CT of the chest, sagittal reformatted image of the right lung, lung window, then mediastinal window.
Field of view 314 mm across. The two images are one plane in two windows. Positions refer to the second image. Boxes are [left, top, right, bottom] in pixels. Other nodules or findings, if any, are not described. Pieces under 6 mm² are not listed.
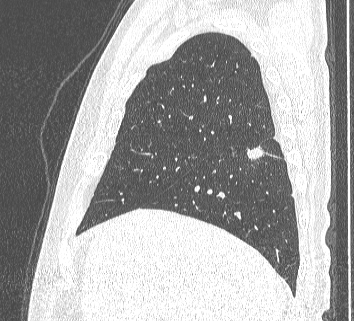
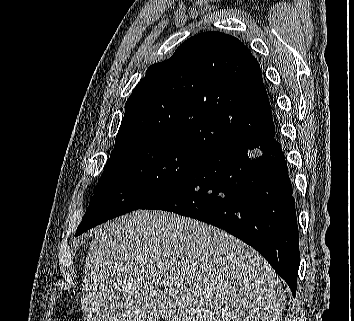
- Findings: A solid nodule is seen within the mid right lung, with aerated lung around it, toward the back; it measures about 1.7 x 1.3 cm here.
- Position: [247, 145, 263, 159].
- Impression: Concerning for primary lung cancer.